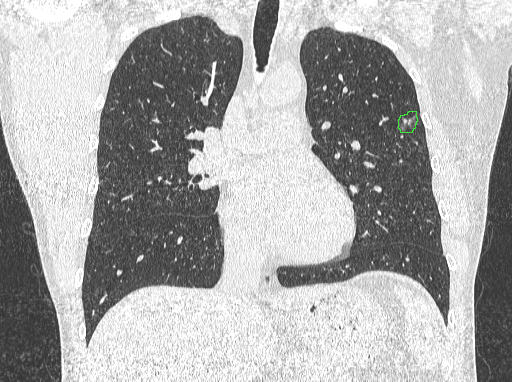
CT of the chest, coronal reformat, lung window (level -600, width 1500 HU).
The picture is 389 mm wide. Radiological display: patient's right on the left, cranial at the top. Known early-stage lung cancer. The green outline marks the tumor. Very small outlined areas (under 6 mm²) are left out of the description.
This plane shows a nodule in the left lung, surrounded by aerated lung, about 19 x 14 mm. In keeping with the known early-stage lung cancer.